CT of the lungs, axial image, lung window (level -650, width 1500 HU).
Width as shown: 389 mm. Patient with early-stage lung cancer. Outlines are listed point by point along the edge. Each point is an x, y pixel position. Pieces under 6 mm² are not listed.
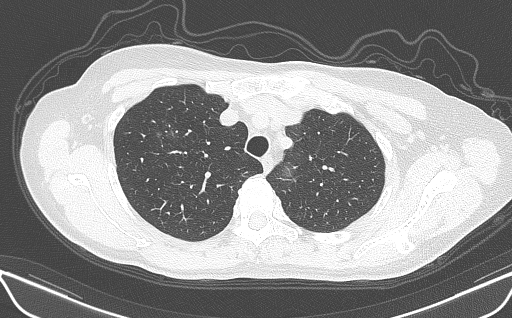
FINDINGS: Nodule within the upper right lung, with aerated lung around it, about 4 x 3 mm in this plane. The tumor is larger on the slices below. Its outline runs through 171,132 173,132 173,135 171,135.